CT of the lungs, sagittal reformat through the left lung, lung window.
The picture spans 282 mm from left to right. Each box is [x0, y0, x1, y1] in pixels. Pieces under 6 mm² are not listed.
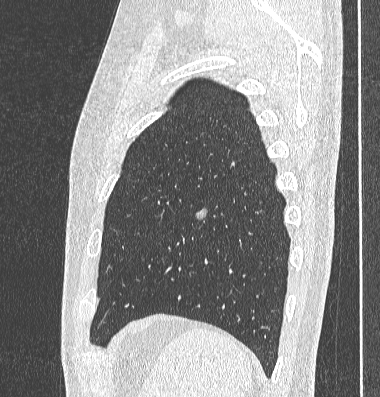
Findings: This plane shows a nodule in the left lung, surrounded by aerated lung, about 12 by 9 mm. It lies within [195, 209, 207, 219].
IMPRESSION: Concerning for primary lung cancer.